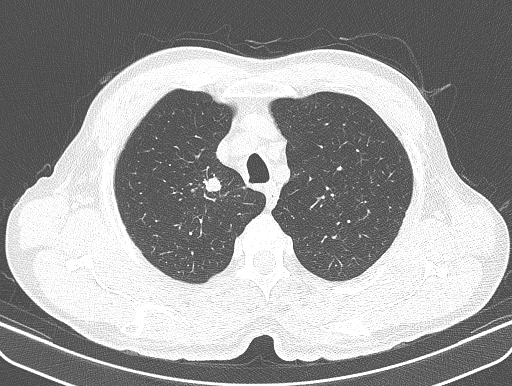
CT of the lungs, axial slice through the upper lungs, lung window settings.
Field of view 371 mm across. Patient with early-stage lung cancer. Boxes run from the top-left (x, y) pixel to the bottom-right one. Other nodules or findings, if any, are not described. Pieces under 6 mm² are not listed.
Findings: A nodule is seen within the upper right lung; it measures about 14 by 12 mm here. The tumor is larger on the slices below. Position: (204, 178) to (221, 194).